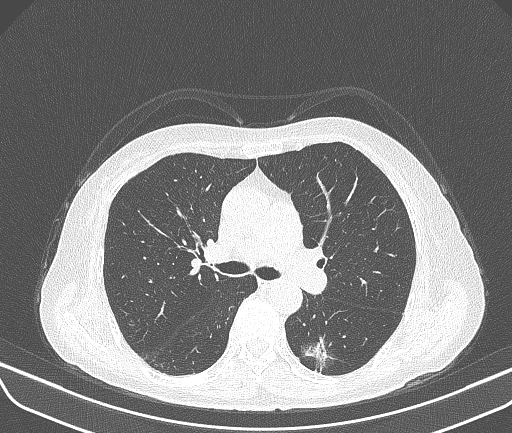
CT of the chest, axial image through the mid lungs, lung window (level -700, width 1500 HU).
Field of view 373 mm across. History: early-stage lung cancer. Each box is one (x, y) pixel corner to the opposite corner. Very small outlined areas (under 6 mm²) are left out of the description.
Description: This slice shows a nodule within the mid left lung, toward the back, about 2.4 x 2.0 cm. Its bounding box is (300, 339) to (332, 366).
Conclusion: This is the known early-stage lung cancer.